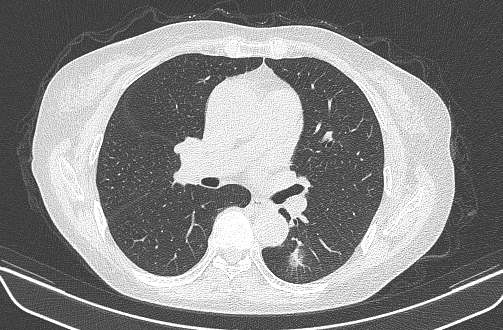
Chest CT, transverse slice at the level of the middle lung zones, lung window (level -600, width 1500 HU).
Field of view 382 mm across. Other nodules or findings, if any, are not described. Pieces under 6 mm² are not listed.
There is a nodule within the mid left lung, with aerated lung around it, posteriorly, measuring about 1.8 x 1.4 cm on this slice. Suspicious for primary lung cancer.